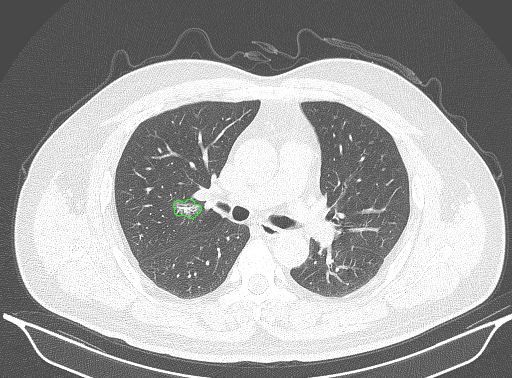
Chest CT, axial slice, lung window settings.
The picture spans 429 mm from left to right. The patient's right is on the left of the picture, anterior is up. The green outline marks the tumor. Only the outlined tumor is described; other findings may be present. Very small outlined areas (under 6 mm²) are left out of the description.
FINDINGS: There is a nodule in the right lung, surrounded by aerated lung, measuring about 23 by 15 mm on this slice.
Impression: Suspicious for primary lung cancer.